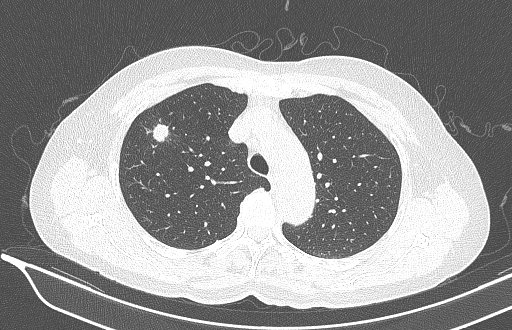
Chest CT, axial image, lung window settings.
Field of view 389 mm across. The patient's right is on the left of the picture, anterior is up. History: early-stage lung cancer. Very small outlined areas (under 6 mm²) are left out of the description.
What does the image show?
There is a solid nodule within the upper right lung, with aerated lung around it, toward the front, measuring about 1.6 x 1.5 cm on this slice. In keeping with the known early-stage lung cancer.